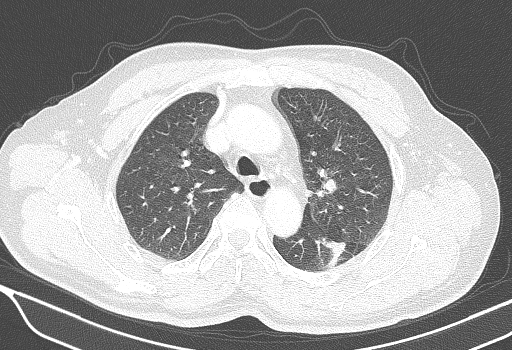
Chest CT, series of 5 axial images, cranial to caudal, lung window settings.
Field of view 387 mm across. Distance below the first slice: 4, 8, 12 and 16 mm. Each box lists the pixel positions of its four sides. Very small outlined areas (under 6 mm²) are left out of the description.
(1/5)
Lesion in the left lung, surrounded by aerated lung, toward the back, about 23 x 16 mm in this plane.
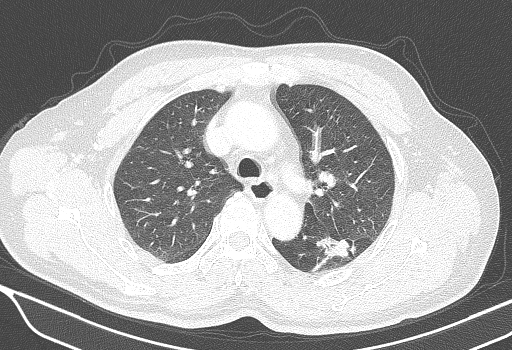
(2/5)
The mass measures about 3.2 x 1.6 cm here.
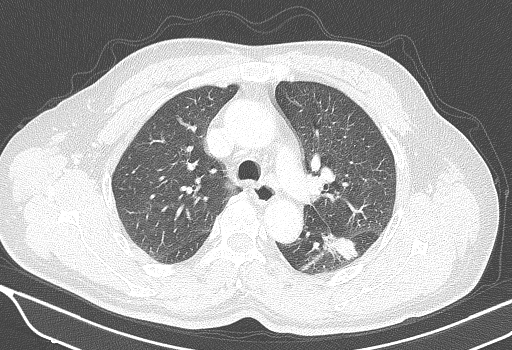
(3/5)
Mass within the left lung, posteriorly, about 32 by 18 mm in this plane.
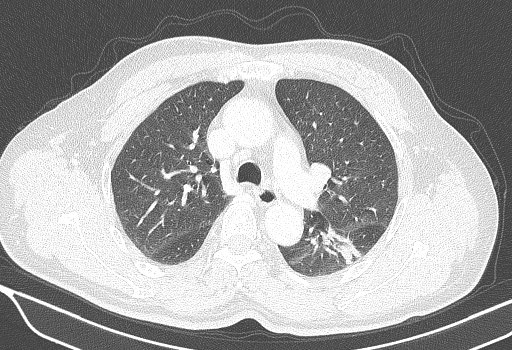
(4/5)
This slice shows a mass in the mid left lung, posteriorly, about 36 x 20 mm.
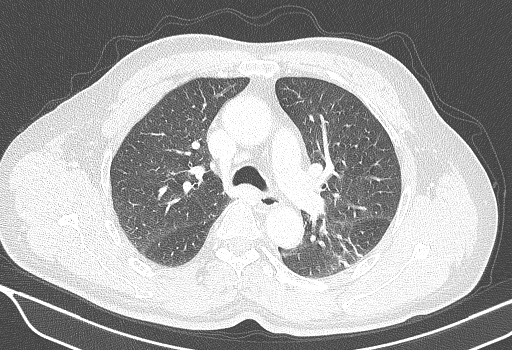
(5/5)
Three separate areas of tumor are outlined on this slice. The tumor lies in the mid left lung, posteriorly. Part 1 measures about 11 x 6 mm. Part 2 measures about 7 by 4 mm. Part 3 measures about 5 x 4 mm. This slice lies near the lower end of the tumor. Part 1. Location on the image: left=340, top=242, right=346, bottom=255. Part 2. Location on the image: left=353, top=247, right=358, bottom=254. Part 3. Its bounding box is left=322, top=242, right=324, bottom=247.
Impression: Mass measuring 3.6 x 2.0 cm on its widest slice and 22 mm from top to bottom, volume about 6 mL. Concerning for primary lung cancer.